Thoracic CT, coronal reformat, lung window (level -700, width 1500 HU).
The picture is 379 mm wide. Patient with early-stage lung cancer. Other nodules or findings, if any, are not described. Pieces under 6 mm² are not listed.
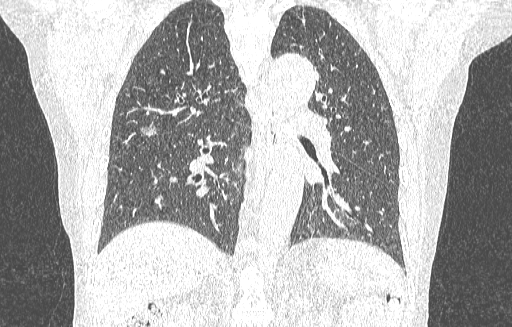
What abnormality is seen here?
A nodule is seen in the mid right lung, surrounded by aerated lung; it measures about 17 x 9 mm here. In keeping with the known early-stage lung cancer.